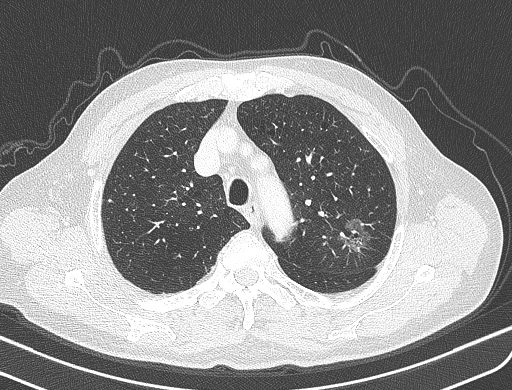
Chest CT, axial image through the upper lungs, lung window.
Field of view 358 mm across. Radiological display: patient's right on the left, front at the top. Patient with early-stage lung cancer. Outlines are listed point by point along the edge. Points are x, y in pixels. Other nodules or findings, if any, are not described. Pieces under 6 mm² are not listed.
FINDINGS: There is a lesion within the upper left lung, with aerated lung around it, toward the back, measuring about 25 x 23 mm on this slice. Its edge follows 351,217 360,222 363,230 368,234 370,240 367,245 361,247 356,251 349,248 345,243 339,242 337,239 337,231 341,229 347,220.
IMPRESSION: In keeping with the known early-stage lung cancer.